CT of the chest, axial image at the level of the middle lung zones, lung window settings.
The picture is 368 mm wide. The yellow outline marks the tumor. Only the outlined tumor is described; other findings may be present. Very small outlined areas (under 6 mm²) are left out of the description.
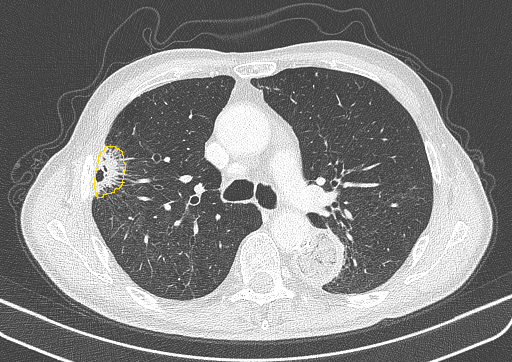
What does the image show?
This slice shows a mass in the mid right lung, about 38 x 22 mm. Suspicious for primary lung cancer.